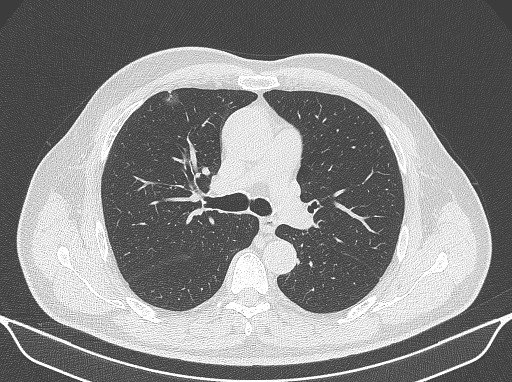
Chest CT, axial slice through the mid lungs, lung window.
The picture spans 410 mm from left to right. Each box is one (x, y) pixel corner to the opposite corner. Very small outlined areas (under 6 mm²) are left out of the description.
Description: This slice shows a nodule within the mid right lung, with aerated lung around it, anteriorly, about 12 by 9 mm. Location on the image: (164, 94) to (178, 105).
Conclusion: Suspicious for primary lung cancer.